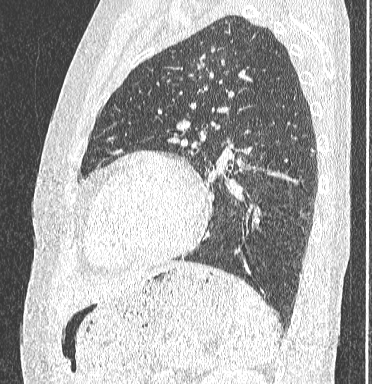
CT of the chest, sagittal reformat of the left lung, lung window.
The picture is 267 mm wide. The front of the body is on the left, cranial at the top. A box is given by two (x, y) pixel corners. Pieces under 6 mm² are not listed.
FINDINGS: Two separate areas of tumor are outlined on this plane. The tumor lies within the upper left lung, with aerated lung around it. Part 1 measures about 14 x 6 mm. Part 2 measures about 4 by 4 mm. This plane passes near the tumor's edge. Part 1. Position: (199, 58)-(205, 76). Part 2. It lies within (210, 72)-(213, 76).